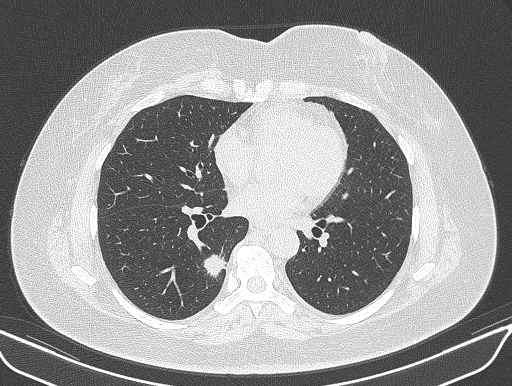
CT of the chest, transverse slice, lung window settings.
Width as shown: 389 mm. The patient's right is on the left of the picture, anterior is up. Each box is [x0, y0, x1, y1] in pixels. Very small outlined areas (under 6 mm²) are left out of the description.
A solid nodule is seen in the right lung, posteriorly; it measures about 2.0 x 1.8 cm here. Position: [202, 254, 227, 276]. Primary lung cancer should be considered.